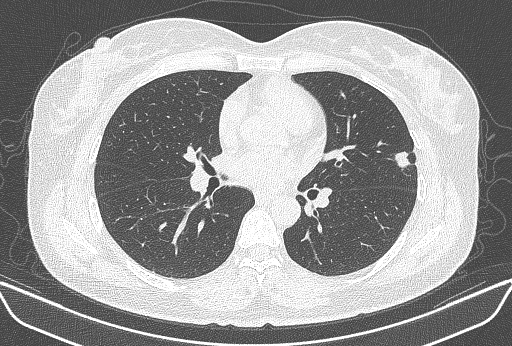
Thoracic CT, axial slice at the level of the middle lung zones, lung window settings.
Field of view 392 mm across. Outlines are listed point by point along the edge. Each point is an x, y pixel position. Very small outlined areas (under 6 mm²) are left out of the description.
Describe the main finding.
This slice shows a solid nodule in the mid left lung, surrounded by aerated lung, about 1.6 x 1.3 cm. Primary lung cancer should be considered.
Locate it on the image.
Outline: 403,149 406,151 407,154 406,158 407,161 410,163 400,168 395,158 395,155 399,150 401,151.